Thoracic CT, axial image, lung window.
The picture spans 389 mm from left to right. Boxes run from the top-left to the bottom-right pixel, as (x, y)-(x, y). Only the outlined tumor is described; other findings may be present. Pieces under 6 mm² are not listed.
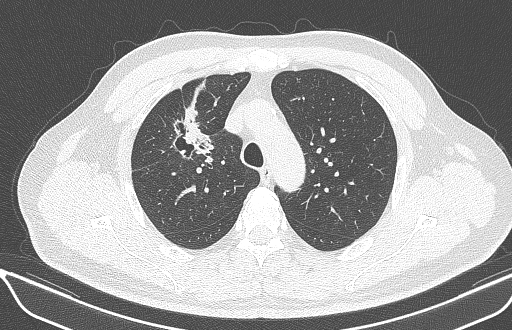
{"findings": "This slice shows a mass within the upper right lung, with aerated lung around it, about 40 by 32 mm.", "position": "(175, 109)-(213, 159).", "impression": "Primary lung cancer should be considered."}